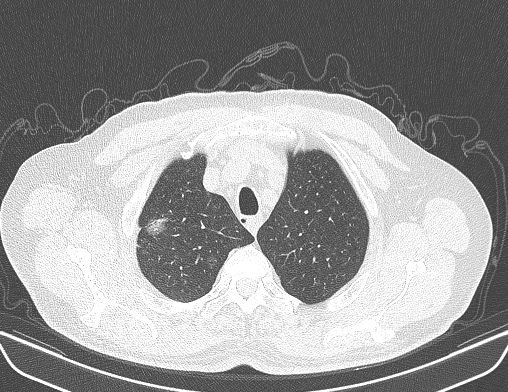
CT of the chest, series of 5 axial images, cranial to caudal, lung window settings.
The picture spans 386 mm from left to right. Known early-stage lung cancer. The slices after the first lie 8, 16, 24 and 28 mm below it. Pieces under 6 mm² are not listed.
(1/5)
There is a lesion in the upper right lung, surrounded by aerated lung, measuring about 20 by 14 mm on this slice. The tumor is larger on the slices below.
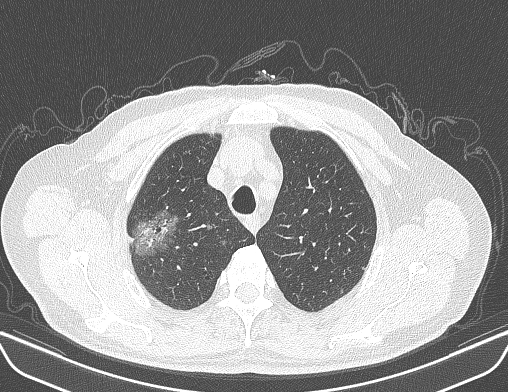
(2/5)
This slice shows a mass within the upper right lung, about 46 x 32 mm.
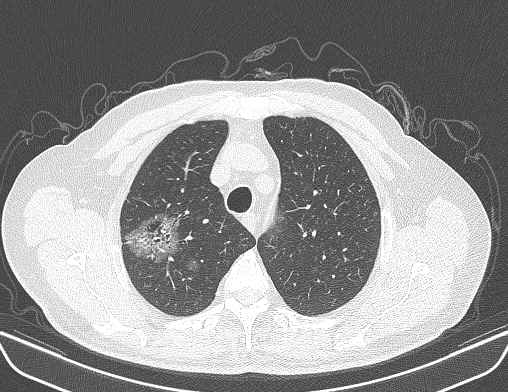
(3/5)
This slice shows a mass in the upper right lung, surrounded by aerated lung, about 45 by 38 mm.
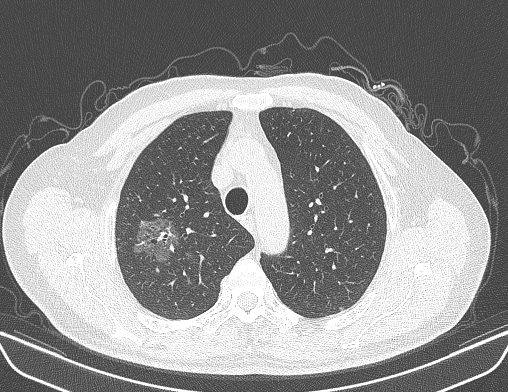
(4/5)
It measures about 40 by 39 mm on this slice.
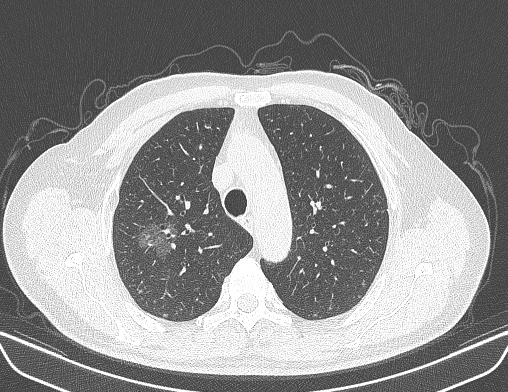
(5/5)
At this level it is about 3.4 x 3.0 cm.
Impression: The mass measures 4.5 x 3.8 cm at its widest and spans 37 mm craniocaudally. This is the known early-stage lung cancer.